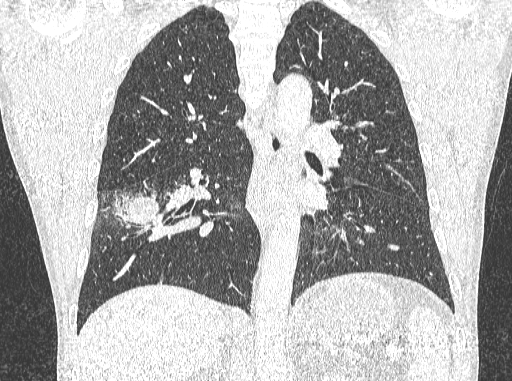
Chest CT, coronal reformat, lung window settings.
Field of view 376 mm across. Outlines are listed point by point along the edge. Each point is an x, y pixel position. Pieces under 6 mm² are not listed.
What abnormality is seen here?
This plane shows a mass within the right lung, about 36 x 28 mm. Primary lung cancer should be considered.
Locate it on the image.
Its edge follows 142,193 147,193 148,195 151,195 153,202 158,204 159,213 161,215 160,224 131,225 128,222 124,222 121,220 120,215 117,213 116,210 120,197 141,195.